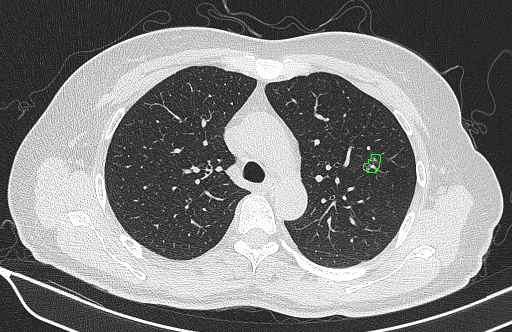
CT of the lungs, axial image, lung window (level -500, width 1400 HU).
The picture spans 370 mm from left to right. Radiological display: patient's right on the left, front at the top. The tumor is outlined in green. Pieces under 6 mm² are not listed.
Description: Nodule within the left lung, with aerated lung around it, about 15 by 11 mm in this plane.
Impression: Concerning for primary lung cancer.